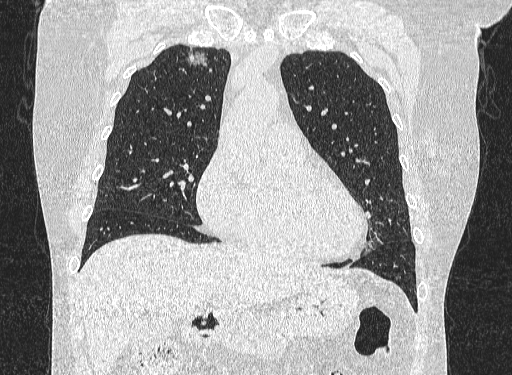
Thoracic CT, coronal reformat, lung window settings.
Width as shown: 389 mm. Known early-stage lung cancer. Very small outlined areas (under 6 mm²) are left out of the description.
- Findings: Nodule within the upper right lung, about 2.0 x 1.8 cm in this plane.
- Impression: This is the known early-stage lung cancer.